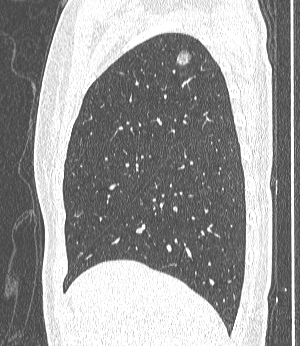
Chest CT, sagittal reconstruction of the right lung, lung window settings.
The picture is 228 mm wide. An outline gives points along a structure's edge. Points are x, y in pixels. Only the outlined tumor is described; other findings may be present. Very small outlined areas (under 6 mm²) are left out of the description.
On this image: This plane shows a nodule within the upper right lung, with aerated lung around it, about 14 x 13 mm. Its edge follows (181, 49) (189, 51) (191, 55) (191, 61) (187, 63) (187, 66) (178, 65) (177, 57).
Summary: Primary lung cancer should be considered.